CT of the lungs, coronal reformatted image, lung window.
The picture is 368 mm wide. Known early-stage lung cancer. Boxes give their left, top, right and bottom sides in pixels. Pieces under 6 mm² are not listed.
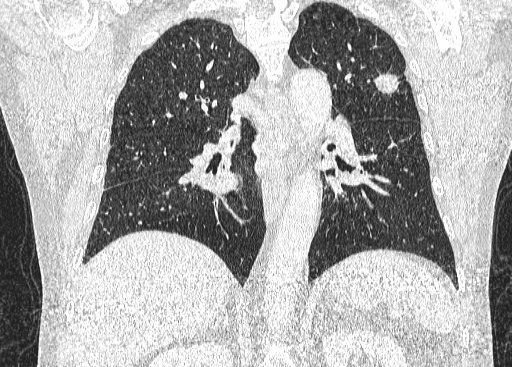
Findings: Solid nodule within the upper left lung, with aerated lung around it, about 19 x 18 mm in this plane. Its bounding box is left=374, top=71, right=399, bottom=95.
Conclusion: In keeping with the known early-stage lung cancer.